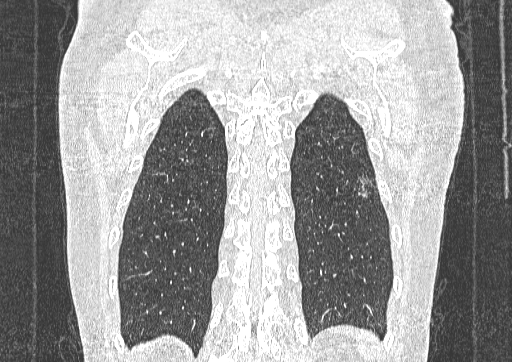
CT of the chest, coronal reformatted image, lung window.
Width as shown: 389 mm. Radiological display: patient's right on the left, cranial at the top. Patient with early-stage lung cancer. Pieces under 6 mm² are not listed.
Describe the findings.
Pure ground-glass nodule within the mid left lung, about 2.0 x 1.6 cm in this plane. In keeping with the known early-stage lung cancer.